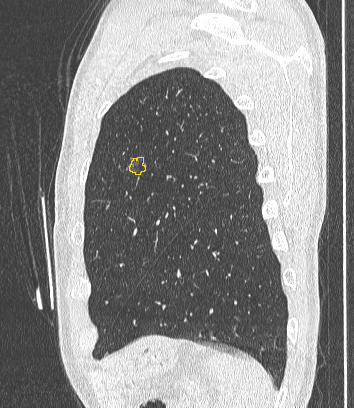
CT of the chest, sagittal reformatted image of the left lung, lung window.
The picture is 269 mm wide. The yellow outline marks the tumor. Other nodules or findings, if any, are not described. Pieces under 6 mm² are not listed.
Findings: There is a nodule within the mid left lung, with aerated lung around it, measuring about 1.3 x 1.2 cm on this plane.
Impression: Suspicious for primary lung cancer.